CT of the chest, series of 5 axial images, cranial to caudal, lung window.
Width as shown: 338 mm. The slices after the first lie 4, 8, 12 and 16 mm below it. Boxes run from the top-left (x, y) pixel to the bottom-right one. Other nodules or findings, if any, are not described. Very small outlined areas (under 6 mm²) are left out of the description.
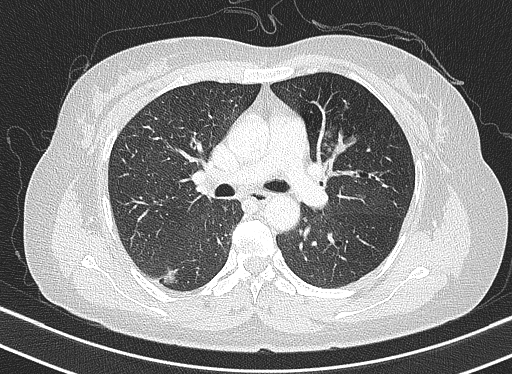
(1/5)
A nodule is seen in the mid right lung, toward the back; it measures about 17 by 12 mm here. This slice lies near the upper end of the tumor. Location on the image: (151, 268) to (176, 285).
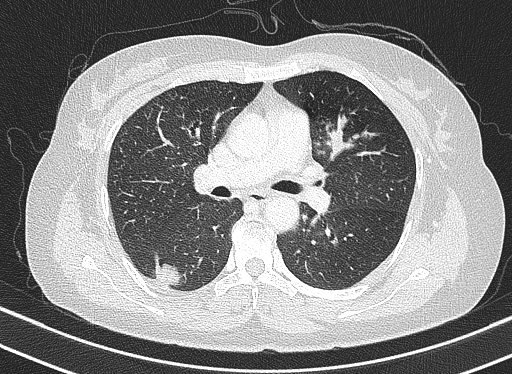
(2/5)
The solid nodule measures about 22 x 19 mm here. Its bounding box is (149, 264) to (180, 289).
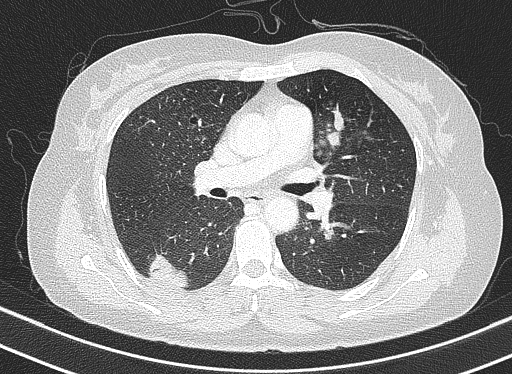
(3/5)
The solid nodule measures about 28 by 22 mm here. Its bounding box is (147, 254) to (188, 288).
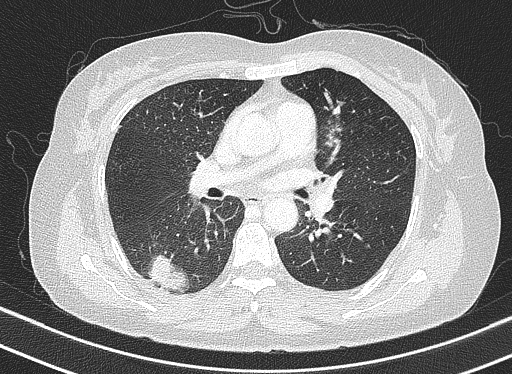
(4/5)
At this level it is about 30 x 23 mm. Its bounding box is (147, 254) to (188, 291).
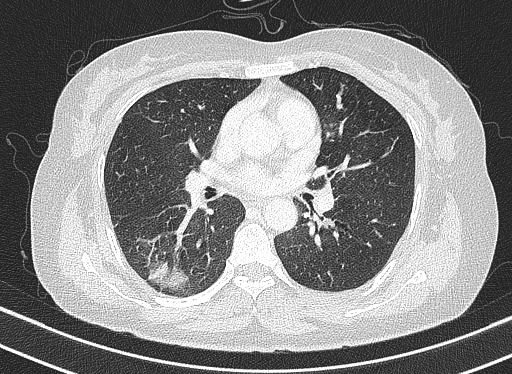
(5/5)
Two separate areas of tumor are outlined on this slice. The tumor lies in the mid right lung, surrounded by aerated lung, toward the back. Part 1 measures about 2.6 x 1.8 cm. Part 2 measures about 7 x 5 mm. Part 1. Its bounding box is (150, 262) to (187, 289). Part 2. It lies within (156, 260) to (161, 268).
IMPRESSION: The solid nodule measures 30 x 23 mm at its widest and spans 22 mm craniocaudally. Suspicious for primary lung cancer.